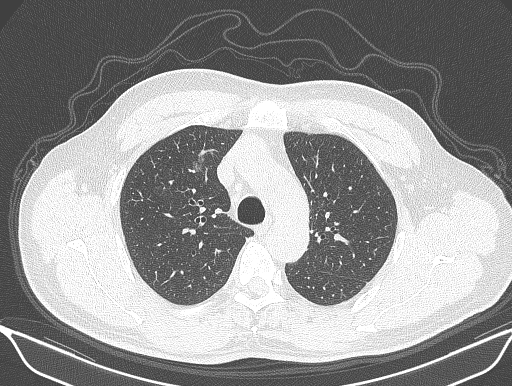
Chest CT, transverse slice, lung window (level -650, width 1500 HU).
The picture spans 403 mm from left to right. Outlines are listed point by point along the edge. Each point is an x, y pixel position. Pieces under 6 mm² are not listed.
- Findings: There is a nodule within the upper right lung, with aerated lung around it, toward the front, measuring about 14 x 11 mm on this slice.
- Position: Its edge follows 198,157 204,158 205,161 203,164 204,165 203,170 196,173 192,169 193,167 192,163.
- Impression: Suspicious for primary lung cancer.